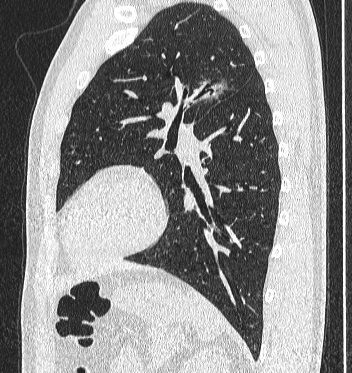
Chest CT, sagittal reconstruction of the left lung, lung window (level -500, width 1400 HU).
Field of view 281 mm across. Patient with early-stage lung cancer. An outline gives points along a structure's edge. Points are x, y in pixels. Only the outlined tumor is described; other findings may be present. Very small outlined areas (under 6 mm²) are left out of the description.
FINDINGS: There is a nodule in the upper left lung, surrounded by aerated lung, measuring about 30 x 23 mm on this plane. Its outline runs through 202,78 214,78 217,80 224,80 226,83 226,92 224,94 221,94 220,99 216,100 213,103 208,104 204,102 203,100 201,100 199,103 196,103 196,95 194,93 194,90 201,84 200,80.
Impression: In keeping with the known early-stage lung cancer.